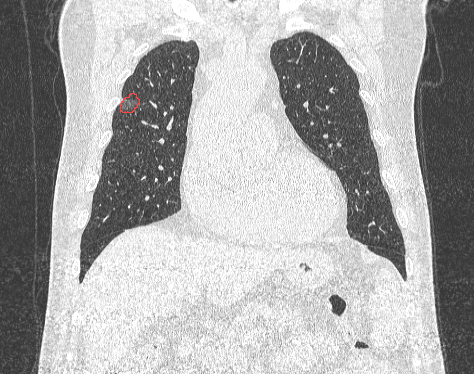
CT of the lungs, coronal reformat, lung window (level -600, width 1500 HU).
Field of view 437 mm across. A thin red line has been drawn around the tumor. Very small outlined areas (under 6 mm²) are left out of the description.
A nodule is seen within the right lung, with aerated lung around it; it measures about 19 by 13 mm here. Primary lung cancer should be considered.